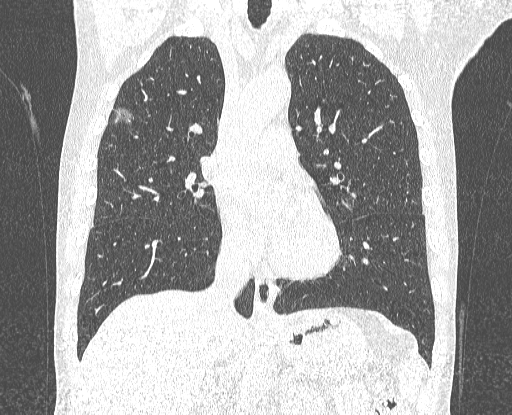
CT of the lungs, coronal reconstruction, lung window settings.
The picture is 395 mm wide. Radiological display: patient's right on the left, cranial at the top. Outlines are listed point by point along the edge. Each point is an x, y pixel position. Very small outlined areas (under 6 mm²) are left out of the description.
Nodule within the right lung, with aerated lung around it, about 1.8 x 1.7 cm in this plane. Its edge follows (116, 106) (127, 106) (127, 108) (130, 110) (132, 115) (132, 121) (124, 122) (122, 125) (120, 123) (118, 125) (116, 122) (113, 122) (112, 118) (116, 112). Primary lung cancer should be considered.